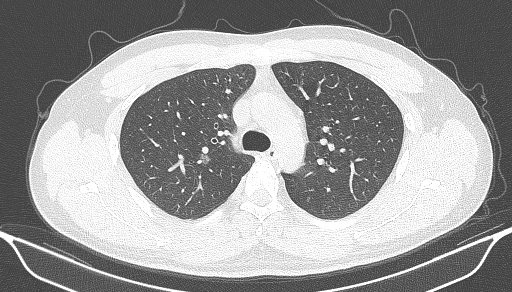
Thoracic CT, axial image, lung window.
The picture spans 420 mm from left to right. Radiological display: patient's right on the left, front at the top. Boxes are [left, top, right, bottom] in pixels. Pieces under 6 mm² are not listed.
Findings: This slice shows a nodule in the right lung, surrounded by aerated lung, about 11 by 9 mm. It lies within [198, 153, 210, 163].
Summary: Concerning for primary lung cancer.